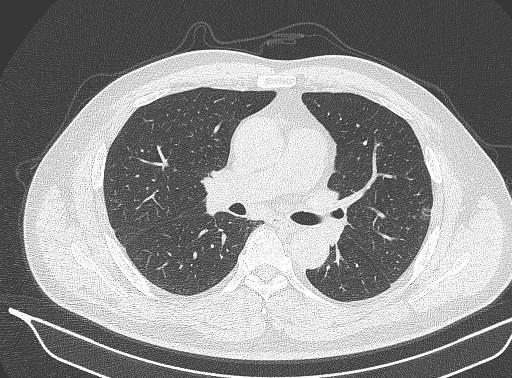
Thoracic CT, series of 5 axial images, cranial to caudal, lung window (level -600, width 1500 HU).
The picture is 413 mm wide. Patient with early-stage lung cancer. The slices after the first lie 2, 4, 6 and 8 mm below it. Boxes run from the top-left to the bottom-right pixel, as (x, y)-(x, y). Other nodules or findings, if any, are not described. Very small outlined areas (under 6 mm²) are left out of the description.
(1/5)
A nodule is seen in the mid left lung; it measures about 11 by 8 mm here. Location on the image: (421, 206)-(430, 219).
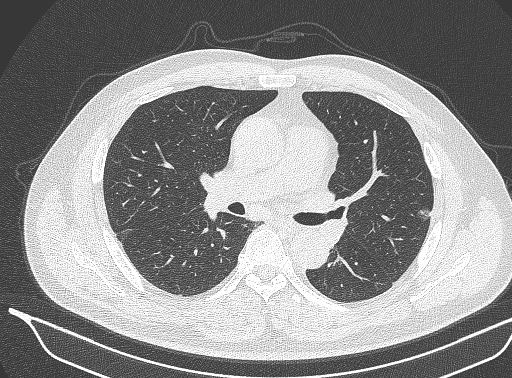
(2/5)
At this level it is about 12 x 11 mm. Location on the image: (417, 206)-(430, 219).
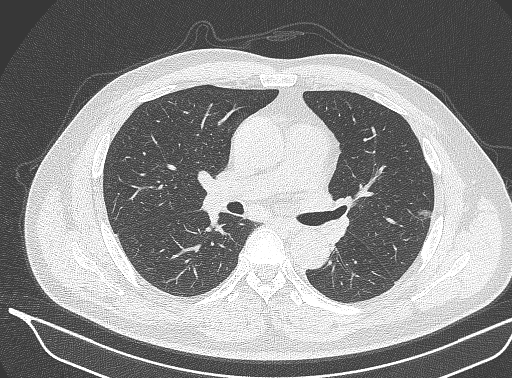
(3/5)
At this level it is about 12 x 11 mm. It lies within (417, 208)-(430, 219).
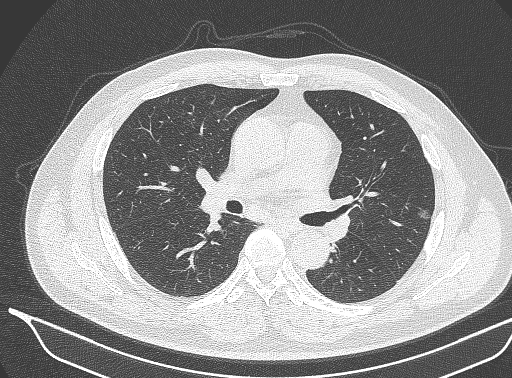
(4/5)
A nodule is seen within the mid left lung; it measures about 12 x 10 mm here. Its bounding box is (417, 208)-(430, 219).
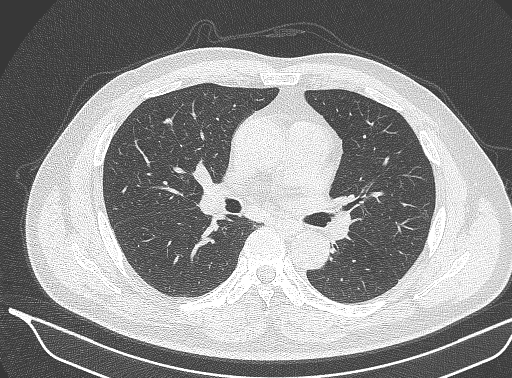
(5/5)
Nodule within the mid left lung, with aerated lung around it, about 10 by 9 mm in this plane. Location on the image: (418, 209)-(429, 219).
IMPRESSION: Nodule measuring 12 x 11 mm on its widest slice and 12 mm from top to bottom, volume about 0.77 mL. In keeping with the known early-stage lung cancer.